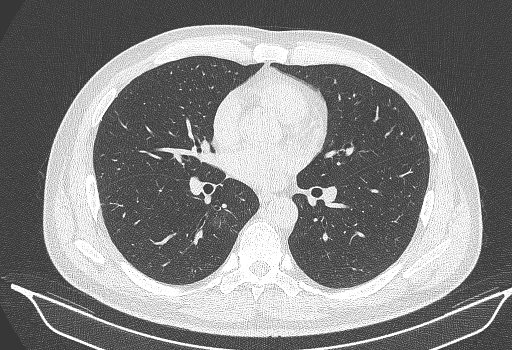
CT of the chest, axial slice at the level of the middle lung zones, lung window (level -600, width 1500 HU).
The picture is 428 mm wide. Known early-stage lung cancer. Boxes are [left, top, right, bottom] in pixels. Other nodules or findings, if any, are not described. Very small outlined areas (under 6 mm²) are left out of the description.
A nodule is seen within the mid right lung, posteriorly; it measures about 9 x 7 mm here. The tumor is larger on the slices above. Position: [218, 219, 227, 225].